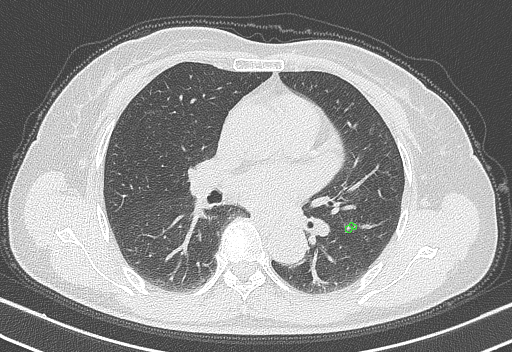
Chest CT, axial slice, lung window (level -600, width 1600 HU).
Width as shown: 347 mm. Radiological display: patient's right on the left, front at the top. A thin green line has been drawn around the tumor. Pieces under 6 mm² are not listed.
FINDINGS: Nodule within the mid left lung, with aerated lung around it, posteriorly, about 7 by 5 mm in this plane. This slice lies near the lower end of the tumor.